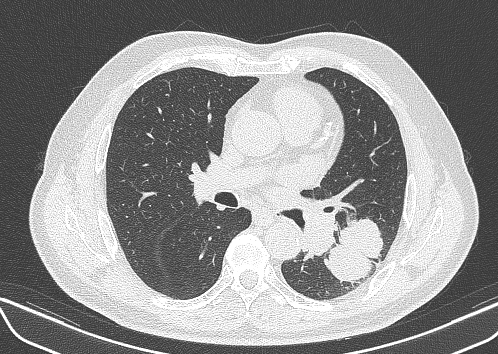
Thoracic CT, axial image through the mid lungs, lung window settings.
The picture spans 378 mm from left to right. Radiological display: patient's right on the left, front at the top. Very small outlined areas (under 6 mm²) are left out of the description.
{"findings": "This slice shows a solid mass within the mid left lung, posteriorly, about 66 by 55 mm.", "impression": "Suspicious for primary lung cancer."}